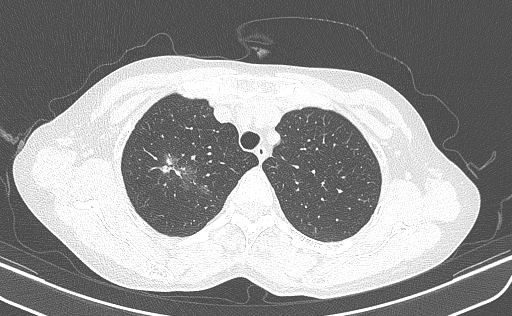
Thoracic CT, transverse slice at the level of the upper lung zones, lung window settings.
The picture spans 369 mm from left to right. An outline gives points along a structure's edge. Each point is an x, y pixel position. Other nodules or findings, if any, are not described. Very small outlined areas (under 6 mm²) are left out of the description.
- Findings: A lesion is seen in the upper right lung, surrounded by aerated lung; it measures about 2.9 x 2.0 cm here.
- Position: 165,156 176,157 177,161 183,166 187,167 189,164 192,164 195,167 195,172 193,176 190,178 190,184 184,186 180,185 179,183 171,181 171,178 167,177 166,173 162,172 157,168 158,164 165,162 164,160.
- Impression: Concerning for primary lung cancer.